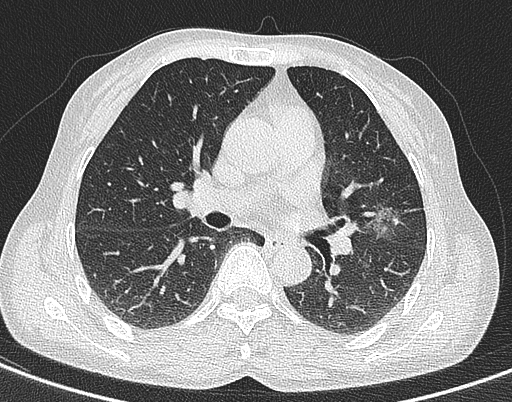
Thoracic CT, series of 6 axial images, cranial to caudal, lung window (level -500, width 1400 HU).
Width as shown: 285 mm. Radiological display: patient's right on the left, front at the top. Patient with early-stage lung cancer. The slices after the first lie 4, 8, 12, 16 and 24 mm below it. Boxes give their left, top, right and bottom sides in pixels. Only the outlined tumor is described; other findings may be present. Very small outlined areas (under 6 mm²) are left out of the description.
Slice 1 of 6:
Nodule within the mid left lung, with aerated lung around it, about 21 by 19 mm in this plane. It lies within left=368, top=208, right=398, bottom=241.
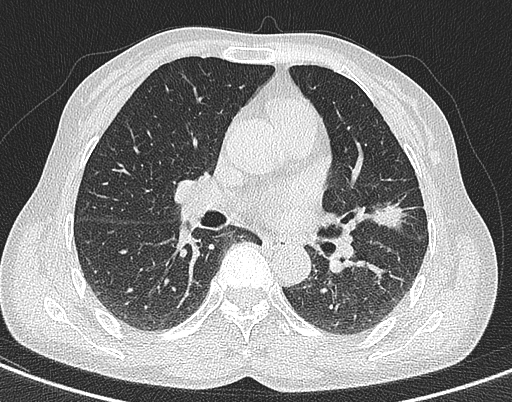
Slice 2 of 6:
Solid nodule in the left lung, surrounded by aerated lung, about 23 x 18 mm in this plane. It lies within left=368, top=201, right=407, bottom=232.
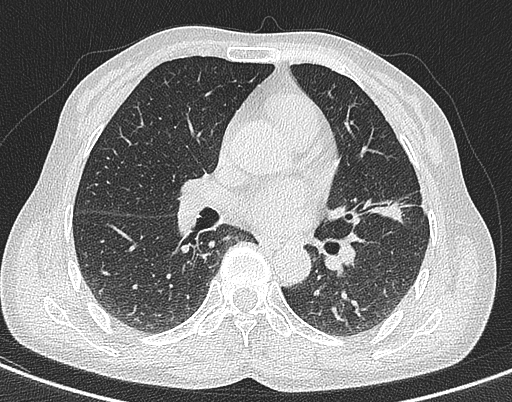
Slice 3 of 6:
It measures about 18 x 14 mm on this slice. Position: left=376, top=200, right=403, bottom=222.
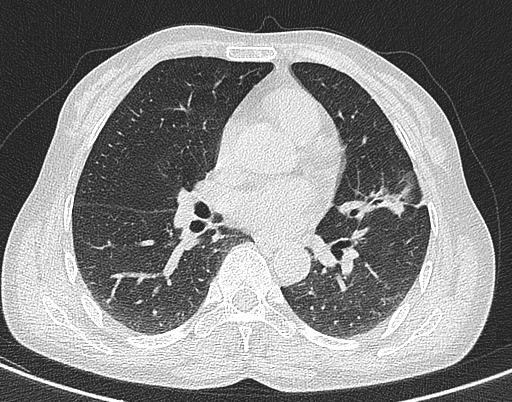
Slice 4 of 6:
This slice shows a nodule in the left lung, about 17 by 15 mm. Its bounding box is left=378, top=197, right=404, bottom=219.
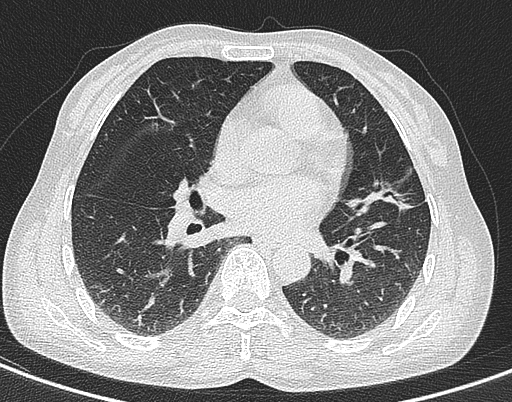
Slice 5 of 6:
Nodule in the lower left lung, surrounded by aerated lung, about 16 x 11 mm in this plane. Position: left=379, top=193, right=404, bottom=213.
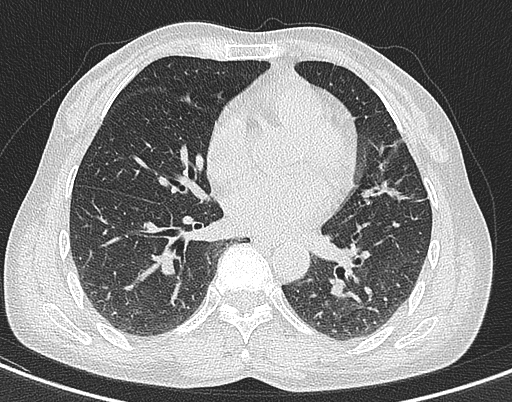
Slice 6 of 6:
The nodule measures about 14 by 6 mm here. This slice lies near the lower end of the tumor. Its bounding box is left=387, top=192, right=410, bottom=201.
Summary: Solid nodule measuring 23 by 18 mm on its widest slice and 32 mm from top to bottom, volume about 4.1 mL. This is the known early-stage lung cancer.